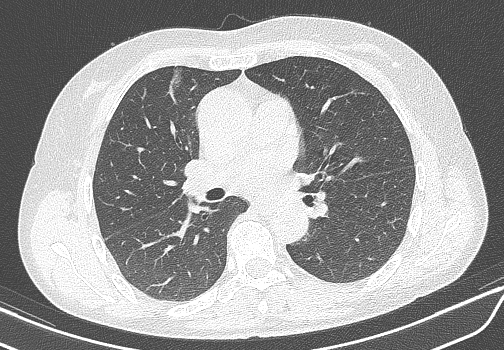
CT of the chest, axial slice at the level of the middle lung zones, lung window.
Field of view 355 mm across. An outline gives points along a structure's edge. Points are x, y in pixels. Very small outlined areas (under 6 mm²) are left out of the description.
- Findings: There is a nodule in the mid right lung, surrounded by aerated lung, toward the front, measuring about 21 by 9 mm on this slice.
- Position: Its edge follows 176,69 180,70 179,75 180,79 177,81 177,89 175,91 175,95 174,96 167,95 165,91 168,88 168,85 172,82 173,77 172,73.
- Impression: Concerning for primary lung cancer.